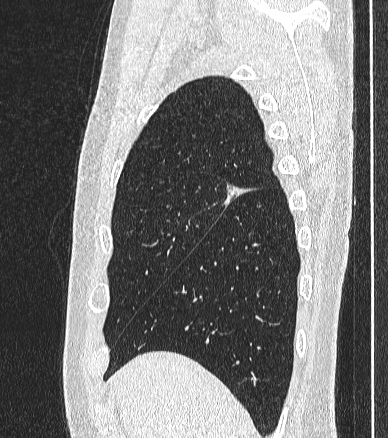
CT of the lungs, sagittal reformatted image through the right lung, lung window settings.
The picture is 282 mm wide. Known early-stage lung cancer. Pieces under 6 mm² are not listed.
A nodule is seen in the mid right lung, surrounded by aerated lung; it measures about 1.6 x 1.1 cm here. In keeping with the known early-stage lung cancer.